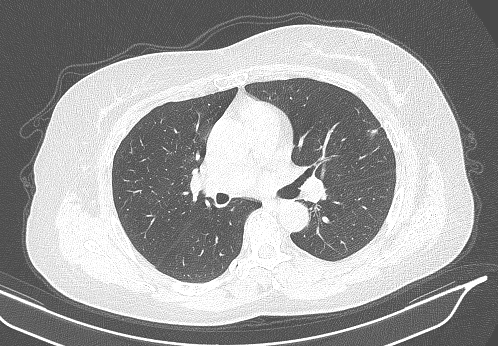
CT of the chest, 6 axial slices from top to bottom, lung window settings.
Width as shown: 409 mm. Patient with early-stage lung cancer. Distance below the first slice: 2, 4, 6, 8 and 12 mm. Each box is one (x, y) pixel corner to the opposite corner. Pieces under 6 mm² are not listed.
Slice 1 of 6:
This slice shows a nodule within the mid left lung, with aerated lung around it, toward the front, about 1.2 x 1.1 cm. Position: (365, 128) to (378, 140).
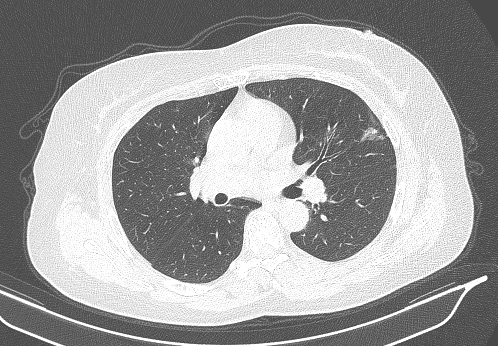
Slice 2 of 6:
At this level it is about 16 by 14 mm. Position: (361, 126) to (379, 140).
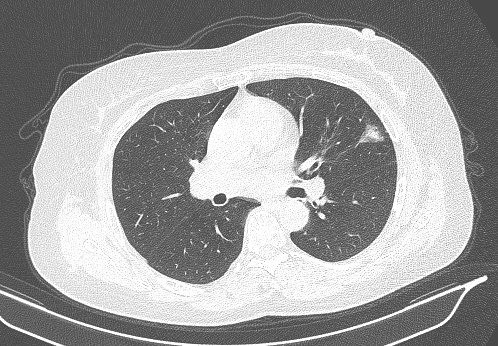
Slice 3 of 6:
At this level it is about 2.0 x 1.6 cm. Position: (360, 125) to (383, 143).
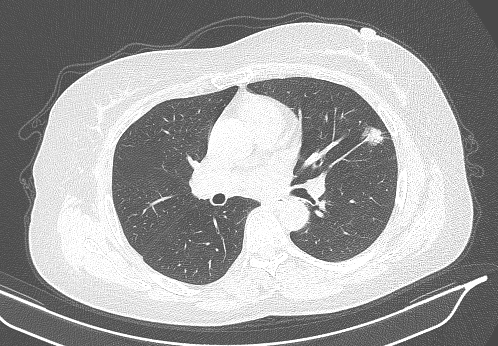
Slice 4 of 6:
At this level it is about 20 x 17 mm. It lies within (360, 126) to (382, 145).
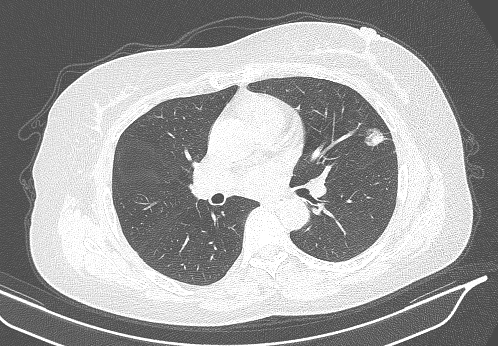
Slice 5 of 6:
At this level it is about 18 by 16 mm. Position: (363, 128) to (383, 145).
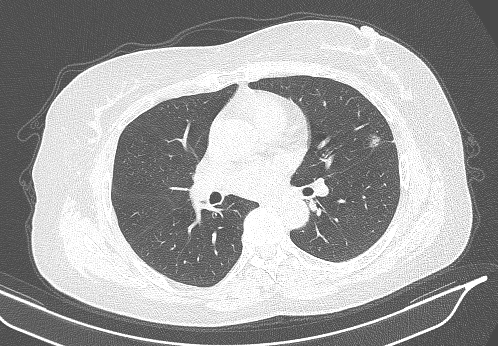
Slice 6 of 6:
The nodule measures about 1.2 x 1.2 cm here. Location on the image: (367, 133) to (380, 147).
Impression: Solid nodule measuring 20 x 17 mm on its widest slice and 17 mm from top to bottom, volume about 2.2 mL. In keeping with the known early-stage lung cancer.